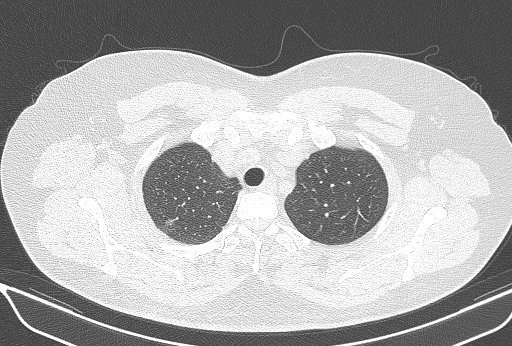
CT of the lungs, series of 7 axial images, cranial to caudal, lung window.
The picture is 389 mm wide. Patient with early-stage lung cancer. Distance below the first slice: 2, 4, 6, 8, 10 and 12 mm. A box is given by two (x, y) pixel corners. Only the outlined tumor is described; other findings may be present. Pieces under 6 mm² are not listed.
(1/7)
A nodule is seen within the upper right lung, with aerated lung around it; it measures about 9 by 7 mm here. Its bounding box is (165, 219)-(174, 226).
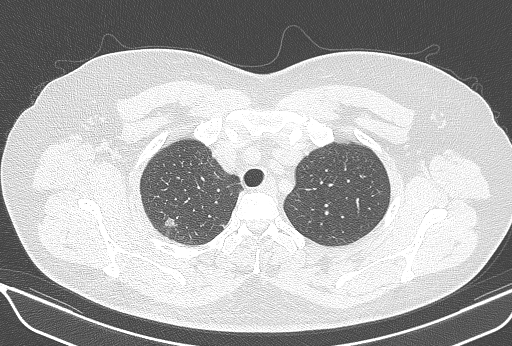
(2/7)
The nodule measures about 10 x 9 mm here. Its bounding box is (164, 217)-(176, 228).
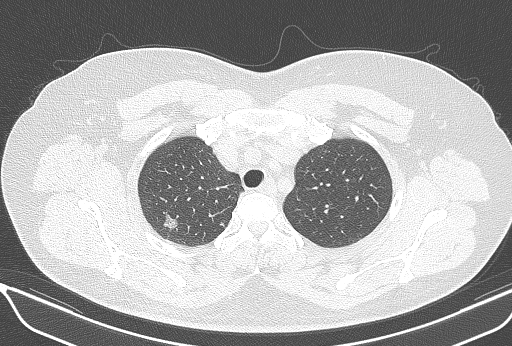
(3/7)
At this level it is about 1.4 x 1.1 cm. Position: (163, 214)-(177, 230).
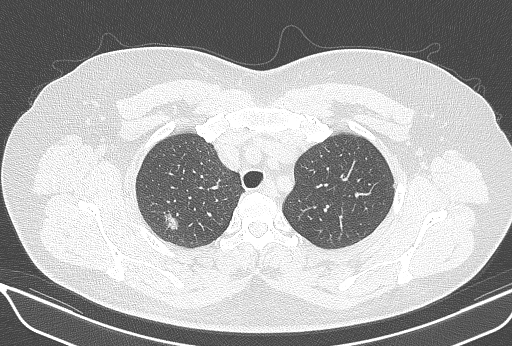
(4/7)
It measures about 16 by 11 mm on this slice. It lies within (163, 213)-(178, 231).
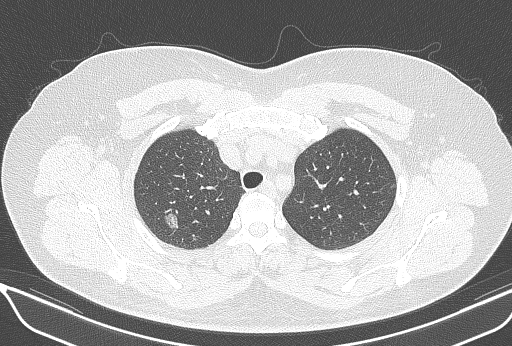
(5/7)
At this level it is about 1.4 x 1.1 cm. It lies within (164, 214)-(179, 230).
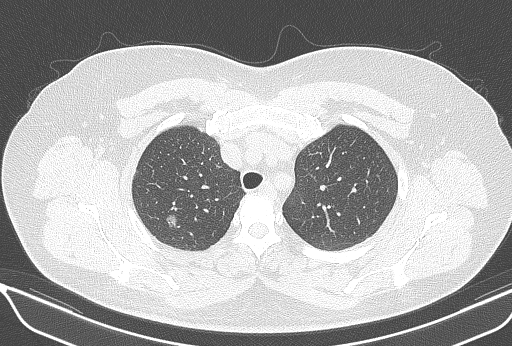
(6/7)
The nodule measures about 12 by 9 mm here. Position: (166, 215)-(178, 229).
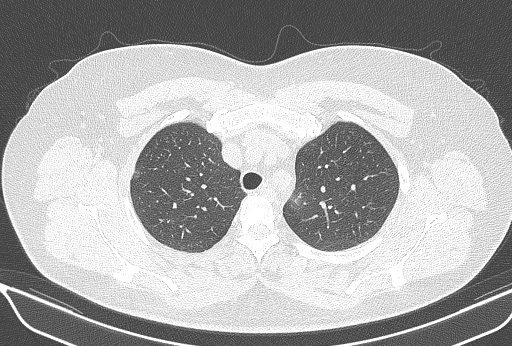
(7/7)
It measures about 9 by 5 mm on this slice. The tumor is larger on the slices above. Location on the image: (167, 217)-(174, 228).
IMPRESSION: The nodule measures 1.6 x 1.1 cm at its widest and spans 14 mm craniocaudally. This is the known early-stage lung cancer.